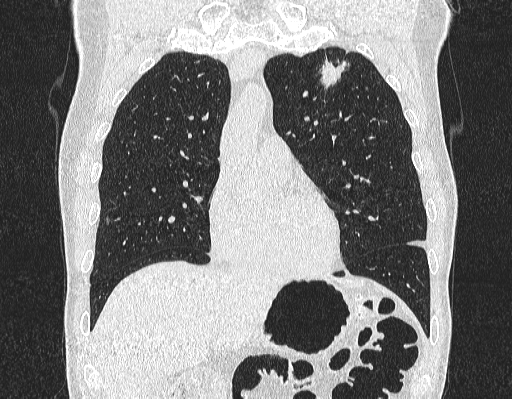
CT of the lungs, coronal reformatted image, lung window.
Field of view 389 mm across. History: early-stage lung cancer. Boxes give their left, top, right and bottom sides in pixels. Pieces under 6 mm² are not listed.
- Findings: A nodule is seen in the upper left lung, surrounded by aerated lung; it measures about 29 x 25 mm here.
- Position: left=317, top=55, right=349, bottom=87.
- Impression: This is the known early-stage lung cancer.